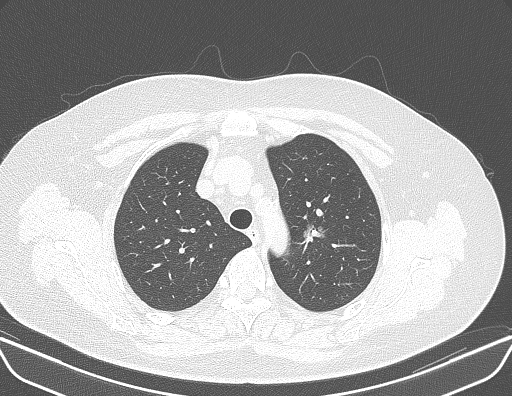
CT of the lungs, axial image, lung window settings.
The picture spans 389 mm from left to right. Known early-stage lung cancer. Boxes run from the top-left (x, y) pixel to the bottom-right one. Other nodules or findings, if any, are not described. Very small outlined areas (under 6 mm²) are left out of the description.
Nodule within the upper left lung, with aerated lung around it, about 1.8 x 1.5 cm in this plane. Its bounding box is (303, 224) to (324, 244). This is the known early-stage lung cancer.